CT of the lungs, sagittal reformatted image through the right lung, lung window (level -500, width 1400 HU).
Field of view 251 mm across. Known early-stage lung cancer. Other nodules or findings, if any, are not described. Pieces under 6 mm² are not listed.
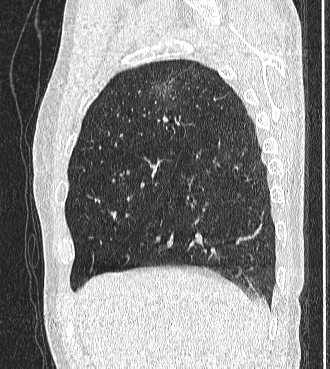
Findings: Lesion in the upper right lung, surrounded by aerated lung, about 15 x 12 mm in this plane.
IMPRESSION: This is the known early-stage lung cancer.